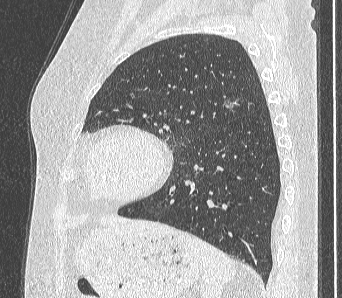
Thoracic CT, sagittal reconstruction through the left lung, lung window settings.
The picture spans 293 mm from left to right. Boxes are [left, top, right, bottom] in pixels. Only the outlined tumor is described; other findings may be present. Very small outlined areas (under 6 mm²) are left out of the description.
Nodule within the left lung, with aerated lung around it, toward the back, about 12 by 8 mm in this plane. Location on the image: [222, 101, 234, 109]. Primary lung cancer should be considered.